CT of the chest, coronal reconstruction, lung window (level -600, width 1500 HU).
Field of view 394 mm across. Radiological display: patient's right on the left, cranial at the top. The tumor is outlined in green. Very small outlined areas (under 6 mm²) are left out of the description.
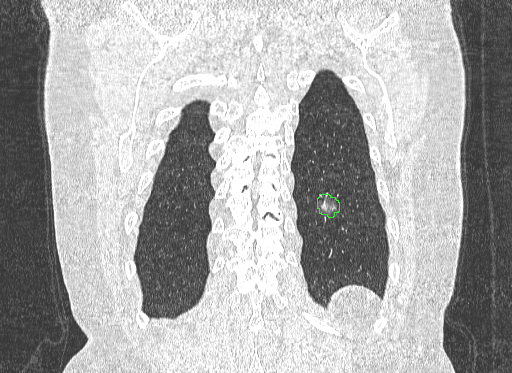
- Findings: There is a nodule within the lower left lung, with aerated lung around it, measuring about 19 x 16 mm on this plane.
- Impression: Concerning for primary lung cancer.